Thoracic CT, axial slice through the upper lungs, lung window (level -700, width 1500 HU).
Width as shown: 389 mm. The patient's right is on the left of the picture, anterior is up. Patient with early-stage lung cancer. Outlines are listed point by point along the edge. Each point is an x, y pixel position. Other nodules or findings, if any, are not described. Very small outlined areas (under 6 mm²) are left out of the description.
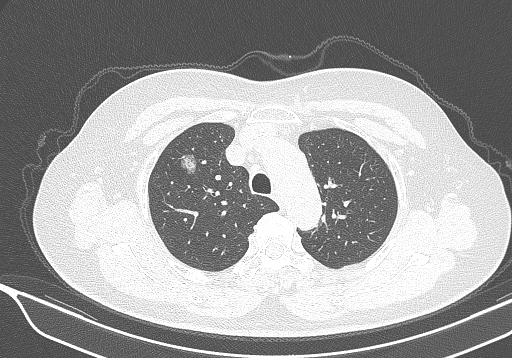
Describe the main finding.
There is a nodule in the upper right lung, surrounded by aerated lung, toward the front, measuring about 16 x 13 mm on this slice. In keeping with the known early-stage lung cancer.
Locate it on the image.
Its edge follows 190,154 193,155 194,161 196,163 196,167 193,174 188,174 186,172 187,170 181,166 182,157.